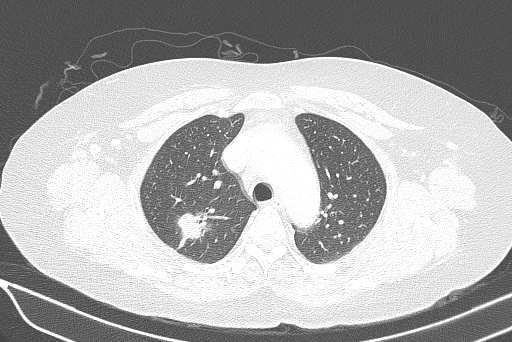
CT of the chest, axial slice through the upper lungs, lung window settings.
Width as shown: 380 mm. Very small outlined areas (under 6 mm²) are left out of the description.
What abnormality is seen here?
This slice shows a solid nodule within the upper right lung, with aerated lung around it, toward the back, about 25 x 20 mm. Concerning for primary lung cancer.